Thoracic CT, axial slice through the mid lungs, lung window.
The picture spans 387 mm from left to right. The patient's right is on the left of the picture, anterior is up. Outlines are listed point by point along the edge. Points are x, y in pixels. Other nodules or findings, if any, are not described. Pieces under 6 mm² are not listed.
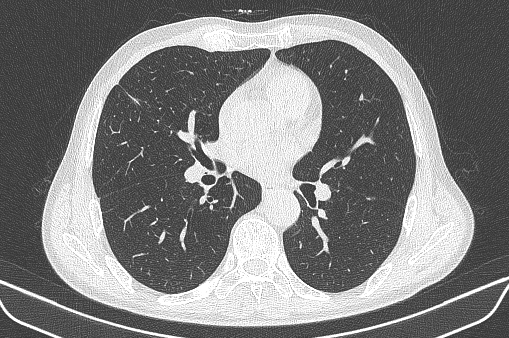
This slice shows a nodule in the mid right lung, surrounded by aerated lung, toward the front, about 15 x 9 mm. This slice lies near the upper end of the tumor. Outline: 128,91 130,92 133,91 142,100 139,106 132,104 130,102 126,94.